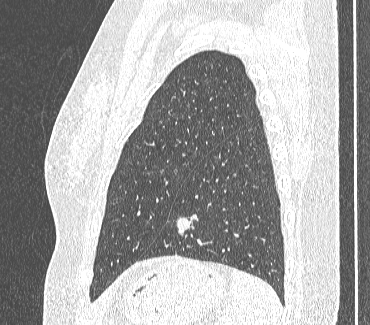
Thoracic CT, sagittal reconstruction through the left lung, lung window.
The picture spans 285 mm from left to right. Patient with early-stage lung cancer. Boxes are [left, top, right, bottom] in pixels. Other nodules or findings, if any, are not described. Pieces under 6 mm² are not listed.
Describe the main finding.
Nodule within the lower left lung, with aerated lung around it, about 1.6 x 1.3 cm in this plane. Only the margin of the tumor lies in this plane.
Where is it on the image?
It lies within [175, 217, 191, 234].